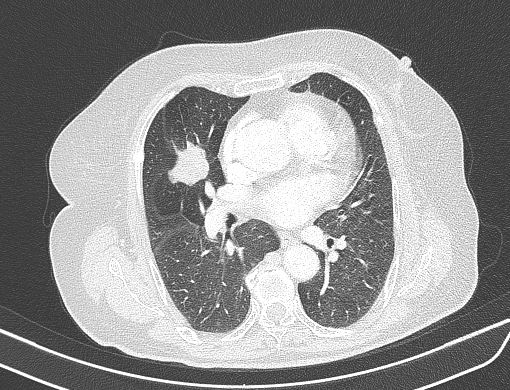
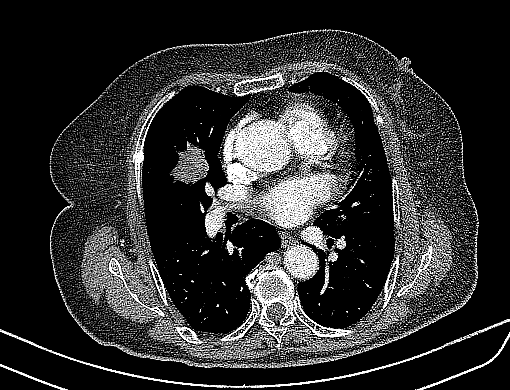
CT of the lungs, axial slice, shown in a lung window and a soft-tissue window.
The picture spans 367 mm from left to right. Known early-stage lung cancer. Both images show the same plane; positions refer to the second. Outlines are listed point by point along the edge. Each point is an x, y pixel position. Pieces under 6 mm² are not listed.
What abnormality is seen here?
Solid mass in the mid right lung, surrounded by aerated lung, about 3.4 x 3.1 cm in this plane. This is the known early-stage lung cancer.
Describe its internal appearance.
It has a median density of about 20 HU.
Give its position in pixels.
Its edge follows (188, 142) (193, 142) (202, 148) (209, 164) (208, 176) (199, 184) (188, 185) (178, 181) (173, 183) (168, 176) (170, 175) (169, 171) (176, 165) (174, 152) (177, 149) (183, 151) (185, 149) (184, 145).